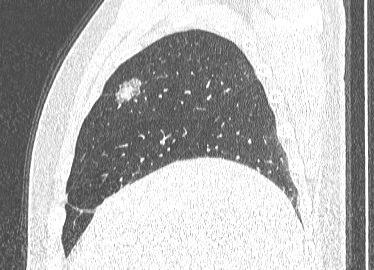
Chest CT, sagittal reformat through the right lung, lung window (level -700, width 1500 HU).
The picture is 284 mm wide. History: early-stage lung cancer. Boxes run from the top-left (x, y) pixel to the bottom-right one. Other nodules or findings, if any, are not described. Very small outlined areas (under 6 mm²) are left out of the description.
Findings: This plane shows a nodule in the mid right lung, surrounded by aerated lung, toward the front, about 25 by 18 mm. Position: (117, 76) to (140, 103).
Conclusion: In keeping with the known early-stage lung cancer.